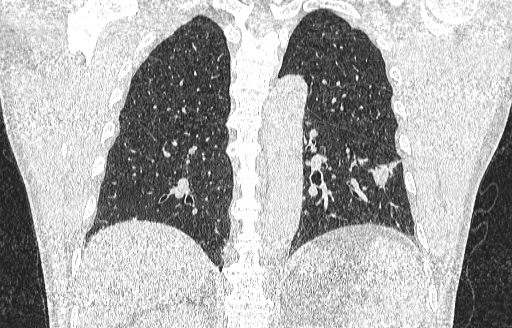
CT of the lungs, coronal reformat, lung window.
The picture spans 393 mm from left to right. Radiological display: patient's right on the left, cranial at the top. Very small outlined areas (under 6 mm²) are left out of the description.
Description: There is a solid nodule within the lower left lung, with aerated lung around it, measuring about 19 x 15 mm on this plane.
Impression: Concerning for primary lung cancer.